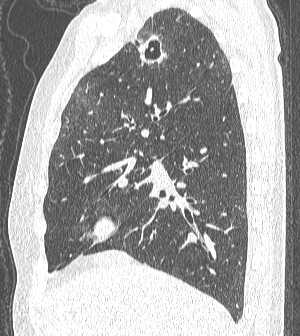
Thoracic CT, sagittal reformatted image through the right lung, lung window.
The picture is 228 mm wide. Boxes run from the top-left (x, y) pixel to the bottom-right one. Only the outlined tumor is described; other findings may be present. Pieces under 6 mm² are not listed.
Findings: A lesion is seen in the upper right lung, surrounded by aerated lung; it measures about 26 x 23 mm here. It lies within (139, 33) to (167, 65).
Impression: Primary lung cancer should be considered.